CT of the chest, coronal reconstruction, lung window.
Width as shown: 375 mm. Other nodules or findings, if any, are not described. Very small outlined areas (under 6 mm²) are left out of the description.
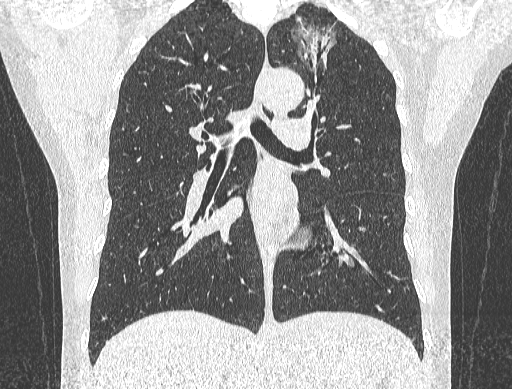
There is a mass within the upper left lung, measuring about 40 x 34 mm on this plane. Concerning for primary lung cancer.